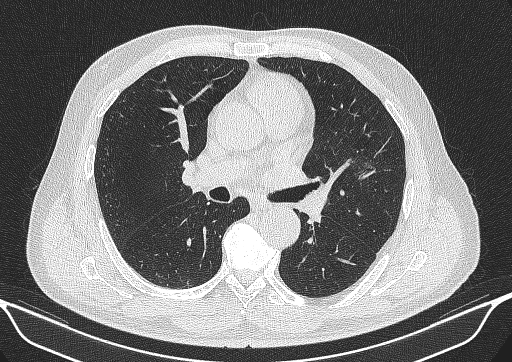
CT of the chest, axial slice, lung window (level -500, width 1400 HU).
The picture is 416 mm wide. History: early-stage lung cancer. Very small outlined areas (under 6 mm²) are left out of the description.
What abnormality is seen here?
Nodule within the mid left lung, with aerated lung around it, about 18 by 12 mm in this plane. In keeping with the known early-stage lung cancer.